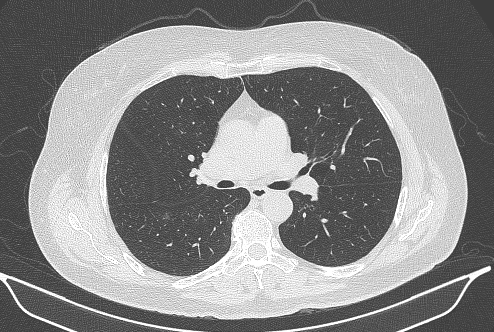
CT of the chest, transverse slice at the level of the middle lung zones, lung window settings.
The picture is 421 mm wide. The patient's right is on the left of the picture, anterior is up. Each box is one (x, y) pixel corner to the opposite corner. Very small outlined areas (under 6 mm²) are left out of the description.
FINDINGS: A ground-glass nodule is seen within the mid right lung, with aerated lung around it, posteriorly; it measures about 9 x 8 mm here. Its bounding box is (162, 212) to (170, 221).
Conclusion: Concerning for primary lung cancer.